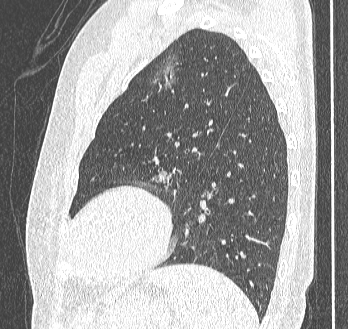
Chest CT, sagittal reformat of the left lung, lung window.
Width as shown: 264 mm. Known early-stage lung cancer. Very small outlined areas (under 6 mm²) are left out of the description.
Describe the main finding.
A nodule is seen in the upper left lung, surrounded by aerated lung; it measures about 34 x 23 mm here. This is the known early-stage lung cancer.